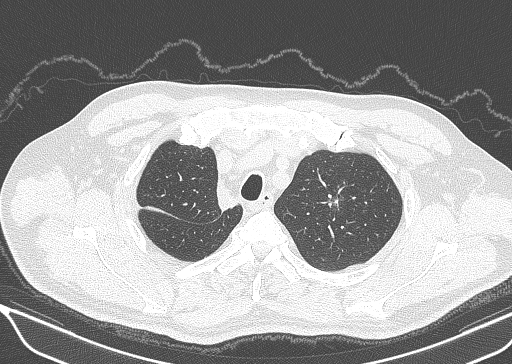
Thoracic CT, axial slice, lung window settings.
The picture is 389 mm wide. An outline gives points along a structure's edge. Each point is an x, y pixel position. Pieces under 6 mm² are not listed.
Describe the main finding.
This slice shows a nodule in the upper left lung, surrounded by aerated lung, about 14 by 12 mm. Primary lung cancer should be considered.
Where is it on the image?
Its outline runs through 339,195 341,195 344,199 341,204 341,208 339,210 332,209 327,201 331,196 337,197.